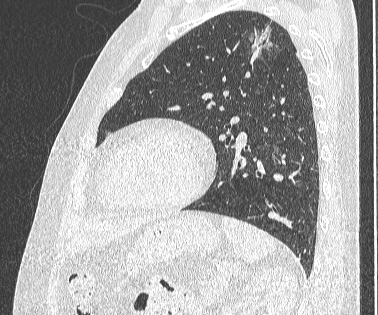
Thoracic CT, sagittal reformatted image through the left lung, lung window.
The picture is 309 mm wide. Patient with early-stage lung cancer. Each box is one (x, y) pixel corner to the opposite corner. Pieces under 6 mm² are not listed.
Findings: There is a nodule in the upper left lung, surrounded by aerated lung, posteriorly, measuring about 2.5 x 2.4 cm on this plane. Position: (248, 24) to (274, 52).
Conclusion: In keeping with the known early-stage lung cancer.